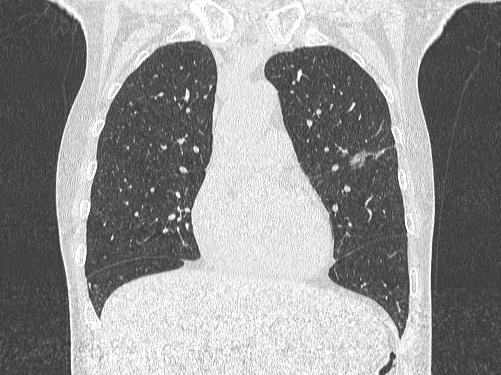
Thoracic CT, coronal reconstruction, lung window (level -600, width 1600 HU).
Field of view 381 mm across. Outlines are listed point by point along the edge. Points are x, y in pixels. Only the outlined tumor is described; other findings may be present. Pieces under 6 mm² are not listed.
Findings: There is a lesion within the mid left lung, with aerated lung around it, measuring about 2.2 x 1.5 cm on this plane. Its outline runs through 354,151 372,151 373,156 365,157 362,166 357,170 355,167 348,166 348,161 352,159 352,154.
Impression: Suspicious for primary lung cancer.